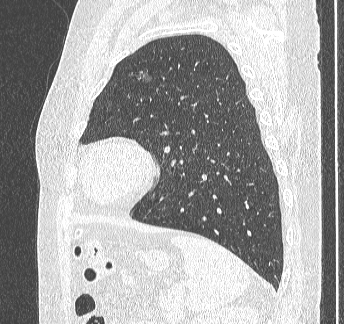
CT of the chest, sagittal reformat through the left lung, lung window.
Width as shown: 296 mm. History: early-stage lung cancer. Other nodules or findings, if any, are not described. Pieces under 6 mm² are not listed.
There is a nodule within the upper left lung, with aerated lung around it, measuring about 20 x 12 mm on this plane. In keeping with the known early-stage lung cancer.